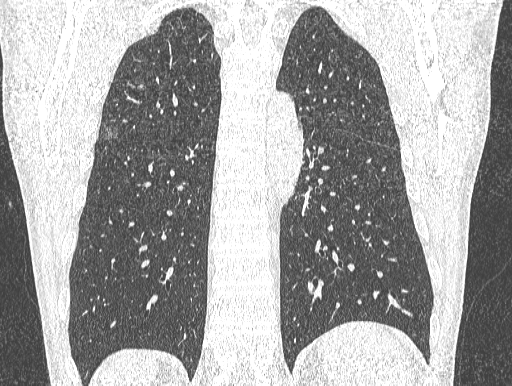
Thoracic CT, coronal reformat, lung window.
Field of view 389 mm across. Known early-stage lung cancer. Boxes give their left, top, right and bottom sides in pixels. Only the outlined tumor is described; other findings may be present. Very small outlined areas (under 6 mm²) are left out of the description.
FINDINGS: There is a nodule in the right lung, surrounded by aerated lung, measuring about 1.3 x 1.1 cm on this plane. Its bounding box is left=105, top=126, right=117, bottom=140.
IMPRESSION: This is the known early-stage lung cancer.